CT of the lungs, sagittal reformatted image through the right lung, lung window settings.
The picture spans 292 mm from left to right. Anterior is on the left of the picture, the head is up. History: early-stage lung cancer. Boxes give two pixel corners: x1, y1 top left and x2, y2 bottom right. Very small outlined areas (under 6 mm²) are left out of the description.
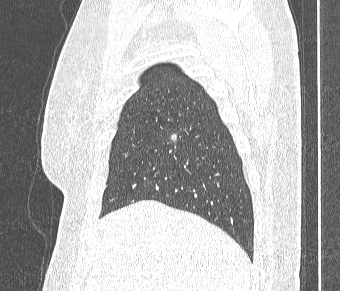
On this image: There is a nodule in the mid right lung, surrounded by aerated lung, measuring about 10 by 5 mm on this plane. It lies within x1=172 y1=131 x2=176 y2=142.
Impression: In keeping with the known early-stage lung cancer.